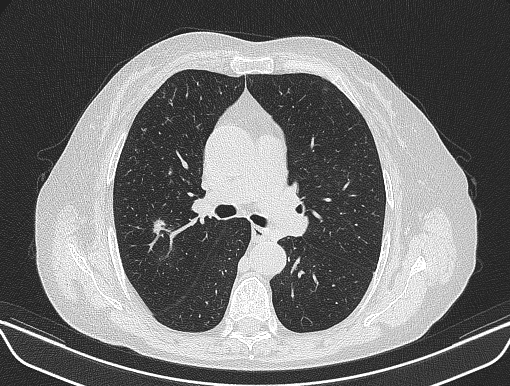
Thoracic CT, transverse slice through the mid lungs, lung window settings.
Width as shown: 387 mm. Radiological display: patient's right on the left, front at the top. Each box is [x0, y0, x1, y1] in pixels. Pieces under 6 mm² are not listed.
Description: Nodule within the mid right lung, with aerated lung around it, about 1.3 x 1.1 cm in this plane. Its bounding box is [153, 219, 165, 235].
Summary: Concerning for primary lung cancer.